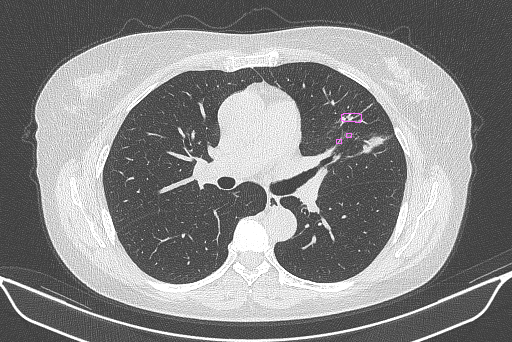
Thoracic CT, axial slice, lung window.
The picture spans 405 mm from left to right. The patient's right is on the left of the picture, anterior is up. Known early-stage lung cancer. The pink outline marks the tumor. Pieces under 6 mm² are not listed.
Description: Three separate areas of tumor are outlined on this slice. The tumor lies within the mid left lung, with aerated lung around it, anteriorly. Part 1 measures about 15 x 8 mm. Part 2 measures about 4 by 3 mm. Part 3 measures about 4 by 3 mm. The tumor is larger on the slices above.